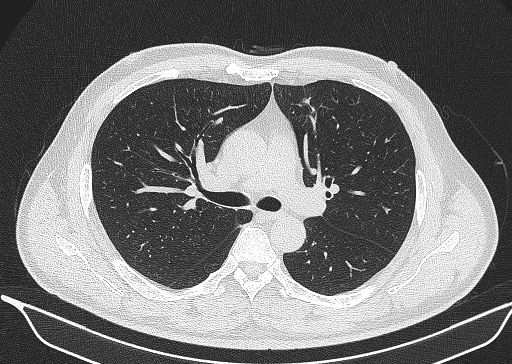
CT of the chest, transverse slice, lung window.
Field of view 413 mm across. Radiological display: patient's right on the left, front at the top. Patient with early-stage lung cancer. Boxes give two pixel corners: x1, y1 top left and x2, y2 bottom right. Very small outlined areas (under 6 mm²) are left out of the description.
This slice shows a nodule within the left lung, with aerated lung around it, anteriorly, about 9 by 7 mm. Position: x1=301 y1=96 x2=311 y2=105. This is the known early-stage lung cancer.